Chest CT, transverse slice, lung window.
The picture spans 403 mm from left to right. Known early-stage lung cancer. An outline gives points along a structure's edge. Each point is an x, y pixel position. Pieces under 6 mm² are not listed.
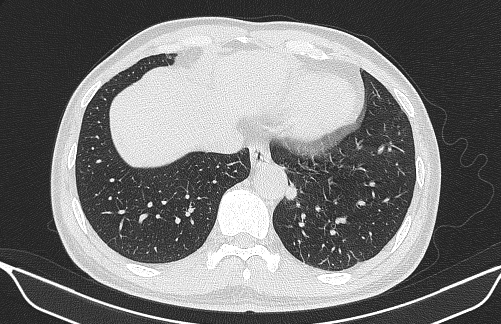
On this image: There is a solid nodule within the lower left lung, measuring about 1.3 x 1.2 cm on this slice. Its outline runs through 291,185 296,188 297,195 296,197 290,200 288,199 284,191.
Summary: In keeping with the known early-stage lung cancer.